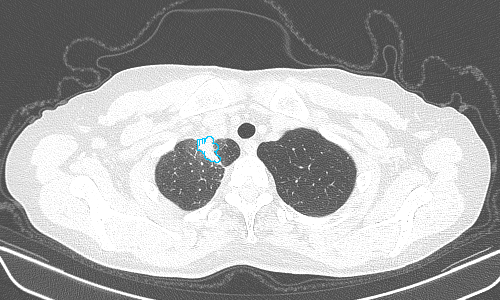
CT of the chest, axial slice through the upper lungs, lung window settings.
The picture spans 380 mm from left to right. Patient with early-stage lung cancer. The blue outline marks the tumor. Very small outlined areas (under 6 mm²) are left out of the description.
- Findings: This slice shows a lesion within the upper right lung, about 2.2 x 1.4 cm. This slice lies near the upper end of the tumor.